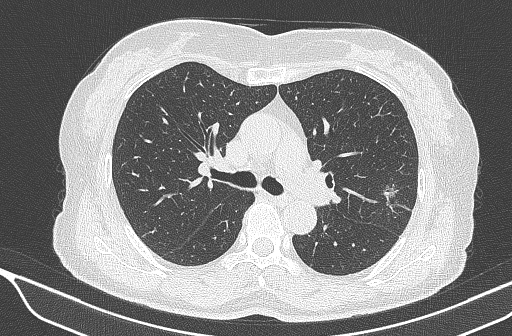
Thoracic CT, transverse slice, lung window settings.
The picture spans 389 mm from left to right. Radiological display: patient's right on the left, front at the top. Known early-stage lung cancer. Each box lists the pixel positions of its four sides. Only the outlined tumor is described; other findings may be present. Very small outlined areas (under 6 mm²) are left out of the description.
Findings: There is a nodule in the mid left lung, surrounded by aerated lung, measuring about 17 by 12 mm on this slice. Location on the image: left=383, top=178, right=398, bottom=198.
Summary: In keeping with the known early-stage lung cancer.